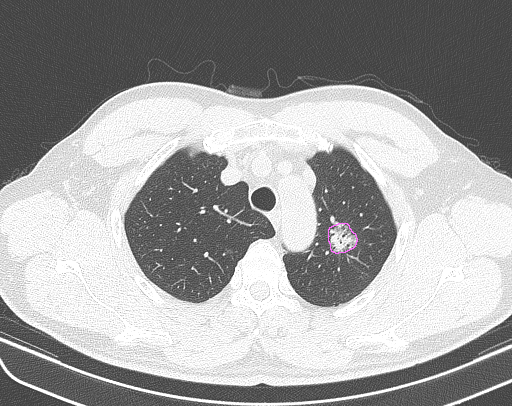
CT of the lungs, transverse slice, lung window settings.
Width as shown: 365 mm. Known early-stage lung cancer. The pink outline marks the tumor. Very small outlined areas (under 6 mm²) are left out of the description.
On this image: There is a nodule within the upper left lung, with aerated lung around it, measuring about 22 by 21 mm on this slice.
Impression: This is the known early-stage lung cancer.